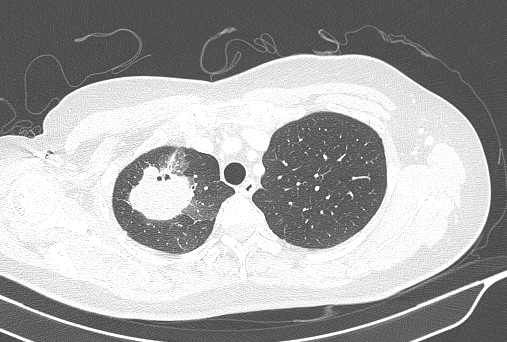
Thoracic CT, axial slice, lung window (level -700, width 1500 HU).
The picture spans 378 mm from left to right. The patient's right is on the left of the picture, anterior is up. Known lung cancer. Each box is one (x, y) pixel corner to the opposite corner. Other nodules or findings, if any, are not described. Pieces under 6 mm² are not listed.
- Findings: There is a solid mass within the upper right lung, with aerated lung around it, measuring about 5.3 x 4.2 cm on this slice.
- Position: It lies within (128, 167) to (196, 220).
- Impression: This is the known lung cancer.